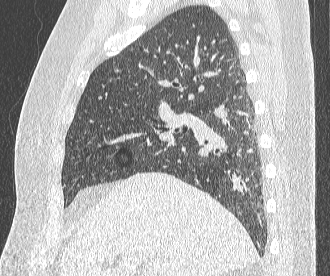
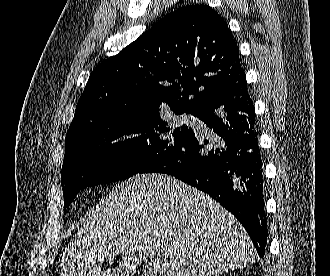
Chest CT, sagittal reconstruction through the right lung, lung window, then mediastinal window.
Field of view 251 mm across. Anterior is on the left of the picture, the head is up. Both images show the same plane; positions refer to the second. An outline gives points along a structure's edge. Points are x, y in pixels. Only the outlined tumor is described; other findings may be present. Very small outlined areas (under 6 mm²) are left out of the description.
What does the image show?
There is a solid nodule in the mid right lung, surrounded by aerated lung, toward the back, measuring about 1.7 x 1.2 cm on this plane. Primary lung cancer should be considered.
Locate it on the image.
Its edge follows (222, 103) (223, 103) (223, 106) (227, 109) (226, 121) (223, 124) (220, 123) (216, 119) (216, 117) (213, 115) (212, 112) (213, 109) (218, 104) (220, 105).